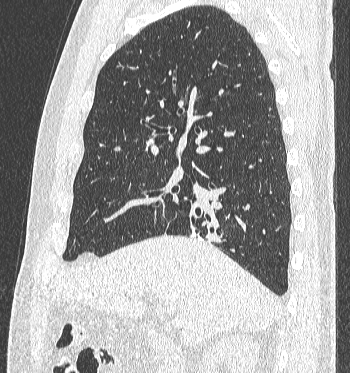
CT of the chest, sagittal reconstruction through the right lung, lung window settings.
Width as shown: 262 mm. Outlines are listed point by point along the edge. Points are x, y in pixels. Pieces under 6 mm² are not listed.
Findings: Nodule within the right lung, about 21 x 12 mm in this plane. Its edge follows (186, 91) (189, 92) (190, 95) (196, 96) (196, 102) (189, 103) (189, 106) (184, 110) (186, 115) (183, 118) (180, 115) (182, 111) (181, 107) (183, 104) (181, 102) (181, 96).
Summary: Suspicious for primary lung cancer.